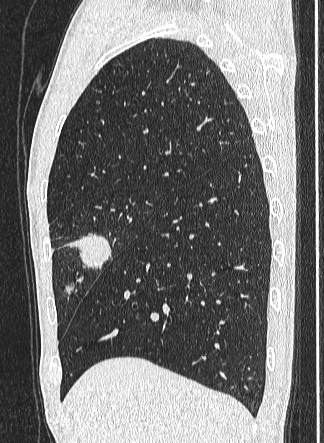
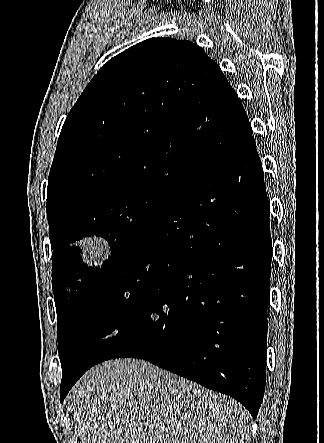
CT of the lungs, sagittal reconstruction through the right lung, lung window, then mediastinal window.
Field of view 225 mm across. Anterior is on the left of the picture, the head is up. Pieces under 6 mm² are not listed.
- Findings: There is a mass within the right lung, with aerated lung around it, anteriorly, measuring about 31 x 24 mm on this plane.
- Appearance: It has a median CT number of about 25 HU.
- Impression: Concerning for primary lung cancer.